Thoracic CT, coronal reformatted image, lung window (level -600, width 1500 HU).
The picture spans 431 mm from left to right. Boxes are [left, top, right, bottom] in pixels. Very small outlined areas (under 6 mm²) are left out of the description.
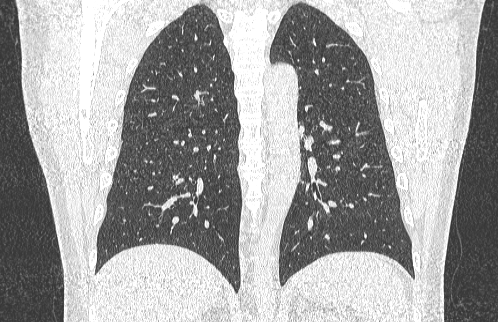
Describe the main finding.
Nodule within the right lung, with aerated lung around it, about 8 by 6 mm in this plane. Only the margin of the tumor lies in this plane.
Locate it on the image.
Its bounding box is [196, 96, 201, 102].